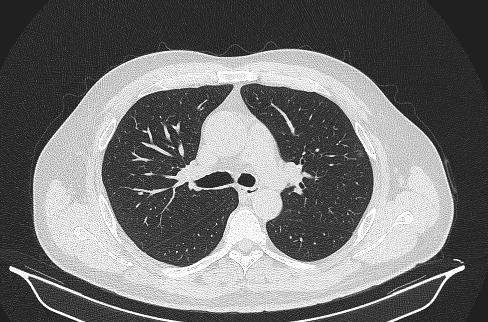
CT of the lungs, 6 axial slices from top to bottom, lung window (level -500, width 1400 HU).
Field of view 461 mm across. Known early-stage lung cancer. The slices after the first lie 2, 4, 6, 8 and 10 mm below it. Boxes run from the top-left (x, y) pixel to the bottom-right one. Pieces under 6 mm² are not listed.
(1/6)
This slice shows a nodule within the left lung, about 10 x 8 mm. Position: (358, 150) to (364, 159).
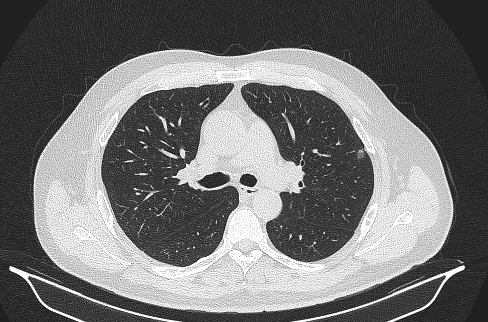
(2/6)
It measures about 12 x 8 mm on this slice. It lies within (357, 149) to (365, 160).
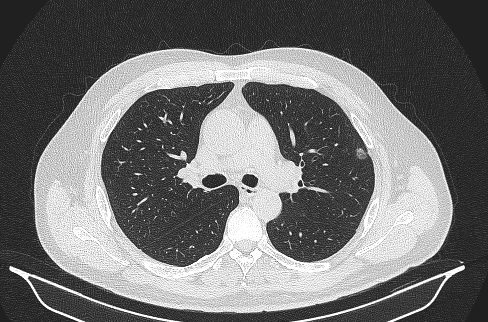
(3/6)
This slice shows a nodule within the left lung, with aerated lung around it, about 14 x 11 mm. Location on the image: (355, 147) to (366, 160).
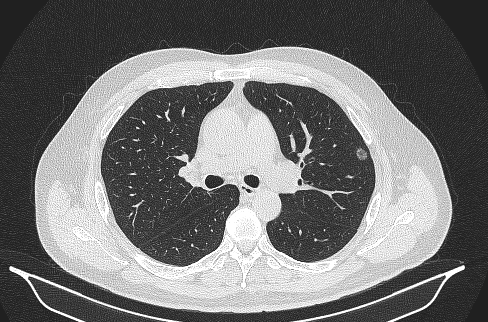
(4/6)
At this level it is about 1.4 x 1.2 cm. Location on the image: (354, 147) to (368, 160).
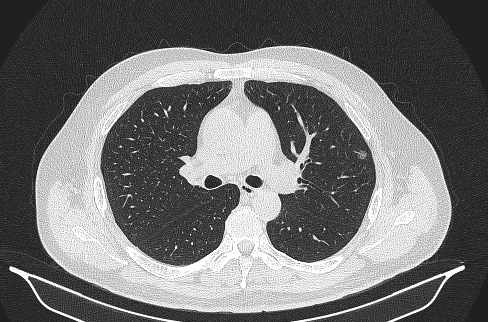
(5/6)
Nodule in the mid left lung, surrounded by aerated lung, about 1.4 x 1.1 cm in this plane. It lies within (354, 149) to (368, 160).
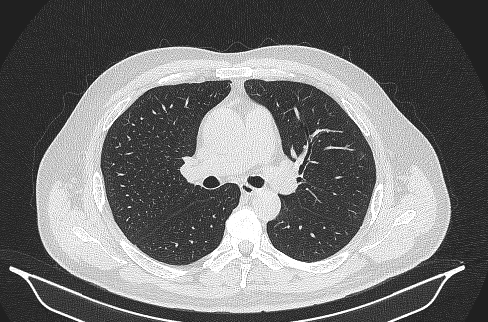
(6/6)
It measures about 11 x 9 mm on this slice. Its bounding box is (356, 152) to (366, 160).
IMPRESSION: The nodule measures 14 by 12 mm at its widest and spans 14 mm craniocaudally. In keeping with the known early-stage lung cancer.